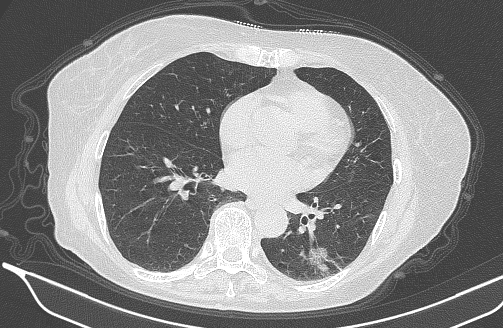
Chest CT, axial image, lung window.
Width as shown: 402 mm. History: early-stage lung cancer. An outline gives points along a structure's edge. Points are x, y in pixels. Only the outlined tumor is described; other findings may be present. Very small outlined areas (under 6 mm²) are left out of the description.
{"findings": "A nodule is seen in the left lung, surrounded by aerated lung, posteriorly; it measures about 22 x 18 mm here.", "position": "(320, 248) (326, 250) (328, 252) (326, 256) (326, 261) (329, 265) (324, 272) (322, 272) (318, 268) (315, 267) (313, 268) (308, 261) (310, 250).", "impression": "This is the known early-stage lung cancer."}